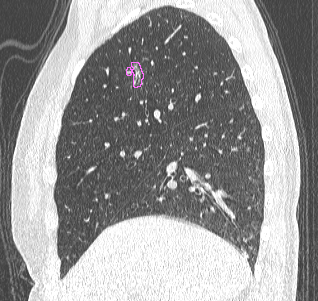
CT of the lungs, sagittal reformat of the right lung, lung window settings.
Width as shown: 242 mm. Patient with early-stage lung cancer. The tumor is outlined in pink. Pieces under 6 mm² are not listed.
- Findings: Two separate areas of tumor are outlined on this plane. The tumor lies in the upper right lung, surrounded by aerated lung. Part 1 measures about 18 by 8 mm. Part 2 measures about 5 x 3 mm.
- Impression: In keeping with the known early-stage lung cancer.